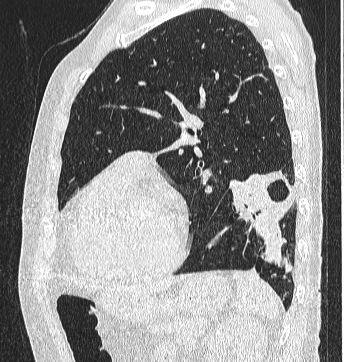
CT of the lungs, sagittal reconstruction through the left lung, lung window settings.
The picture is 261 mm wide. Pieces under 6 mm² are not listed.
Findings: This plane shows a solid mass within the left lung, toward the back, about 55 by 50 mm.
Summary: Concerning for primary lung cancer.